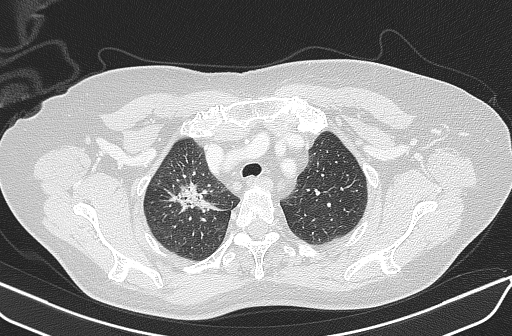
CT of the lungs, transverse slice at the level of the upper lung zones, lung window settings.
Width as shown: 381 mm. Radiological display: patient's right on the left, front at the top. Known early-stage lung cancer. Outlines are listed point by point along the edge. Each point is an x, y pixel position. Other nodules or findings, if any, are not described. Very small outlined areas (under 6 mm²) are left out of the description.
On this image: A solid lesion is seen in the upper right lung, surrounded by aerated lung; it measures about 2.7 x 2.2 cm here. Outline: 191,183 194,183 195,187 203,192 202,209 193,208 183,209 177,200 175,202 171,202 169,200 171,196 175,196 177,198 178,195 183,192 182,188 189,187.
Conclusion: This is the known early-stage lung cancer.